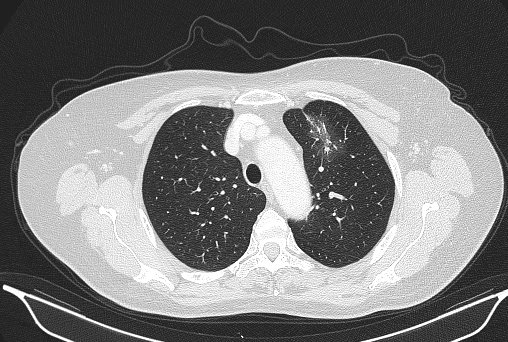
Chest CT, axial slice, lung window.
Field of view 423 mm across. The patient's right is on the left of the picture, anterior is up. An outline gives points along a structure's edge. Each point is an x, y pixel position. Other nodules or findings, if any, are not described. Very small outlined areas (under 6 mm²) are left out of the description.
A mass is seen in the upper left lung, surrounded by aerated lung, anteriorly; it measures about 4.3 x 2.8 cm here. Outline: 313,115 323,117 332,129 329,134 330,138 333,141 335,141 337,138 340,138 343,144 343,149 333,154 331,156 332,161 327,162 324,165 320,164 320,154 310,143 308,136 309,134 306,130 307,122. Primary lung cancer should be considered.